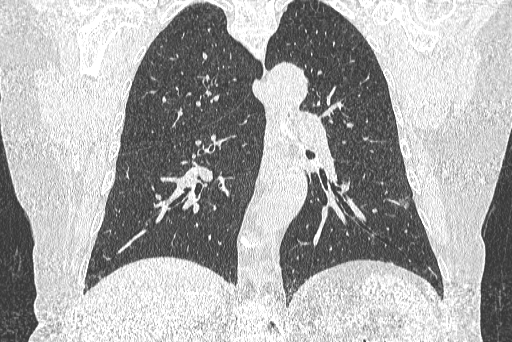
Chest CT, coronal reformatted image, lung window.
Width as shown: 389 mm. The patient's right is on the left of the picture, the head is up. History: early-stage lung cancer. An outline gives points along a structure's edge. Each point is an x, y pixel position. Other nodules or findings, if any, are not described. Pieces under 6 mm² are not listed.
On this image: There is a nodule in the lower left lung, surrounded by aerated lung, measuring about 1.4 x 1.0 cm on this plane. Only the margin of the tumor lies in this plane. Its edge follows 406,195 408,197 410,206 408,207 406,211 403,211 402,208 400,207 398,196 402,199.